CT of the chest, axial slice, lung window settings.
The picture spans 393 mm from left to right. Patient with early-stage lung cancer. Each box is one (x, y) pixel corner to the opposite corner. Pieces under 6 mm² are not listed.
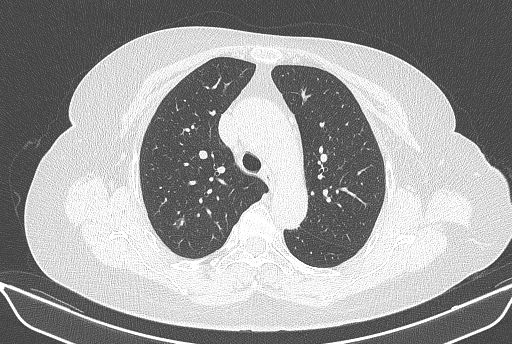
- Findings: A nodule is seen in the upper right lung, surrounded by aerated lung, toward the back; it measures about 1.4 x 1.1 cm here.
- Position: (171, 216) to (186, 229).
- Impression: This is the known early-stage lung cancer.